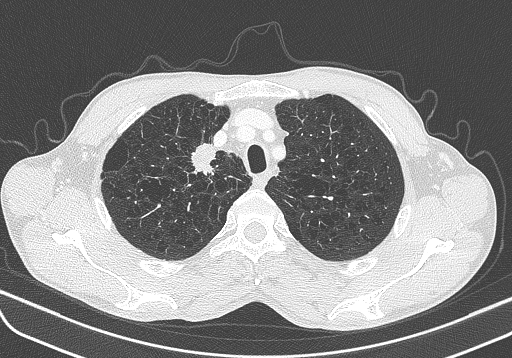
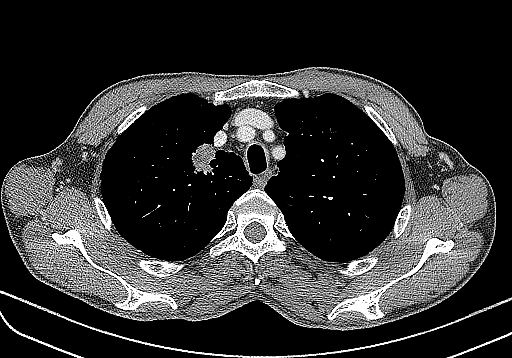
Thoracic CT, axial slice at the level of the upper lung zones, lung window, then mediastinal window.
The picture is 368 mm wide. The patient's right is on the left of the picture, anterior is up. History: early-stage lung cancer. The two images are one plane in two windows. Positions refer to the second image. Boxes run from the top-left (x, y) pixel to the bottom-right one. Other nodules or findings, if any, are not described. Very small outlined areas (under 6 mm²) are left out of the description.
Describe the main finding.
This slice shows a solid nodule in the upper right lung, about 2.3 x 1.9 cm. This is the known early-stage lung cancer.
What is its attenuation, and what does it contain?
It has a median CT number of about 40 HU.
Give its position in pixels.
Its bounding box is (192, 143) to (216, 173).